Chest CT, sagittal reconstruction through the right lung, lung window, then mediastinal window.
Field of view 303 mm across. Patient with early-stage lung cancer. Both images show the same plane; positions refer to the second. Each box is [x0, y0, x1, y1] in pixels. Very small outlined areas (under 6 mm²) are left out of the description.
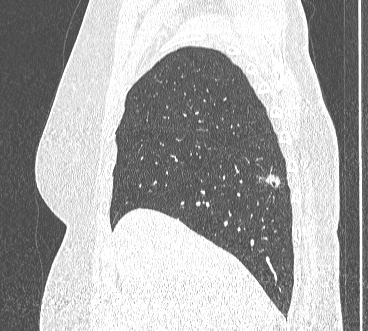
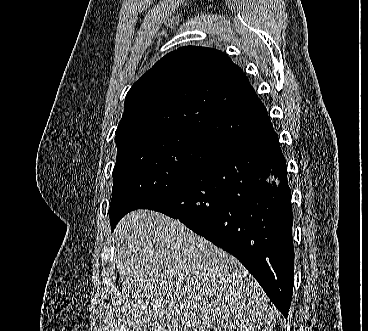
Nodule within the right lung, with aerated lung around it, toward the back, about 1.5 x 1.3 cm in this plane. Position: [265, 171, 281, 186]. This is the known early-stage lung cancer.